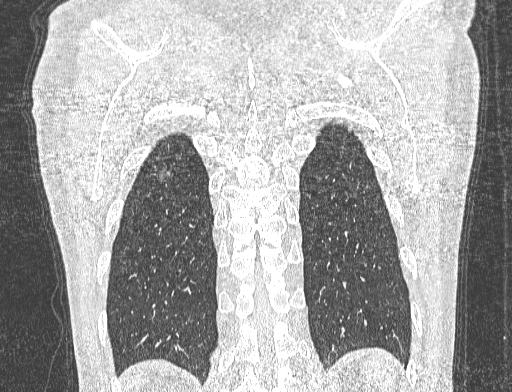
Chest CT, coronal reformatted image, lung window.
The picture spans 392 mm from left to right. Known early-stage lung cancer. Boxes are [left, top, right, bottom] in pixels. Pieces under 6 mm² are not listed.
There is a nodule within the mid right lung, with aerated lung around it, measuring about 18 by 13 mm on this plane. Its bounding box is [156, 163, 172, 184]. In keeping with the known early-stage lung cancer.